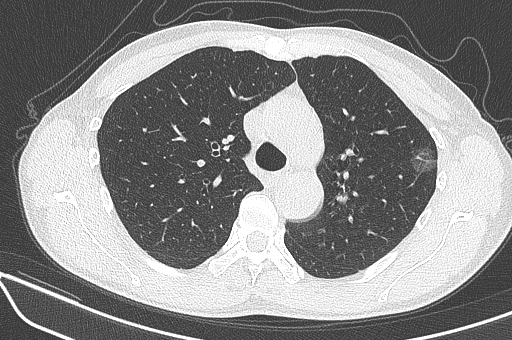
Thoracic CT, transverse slice, lung window.
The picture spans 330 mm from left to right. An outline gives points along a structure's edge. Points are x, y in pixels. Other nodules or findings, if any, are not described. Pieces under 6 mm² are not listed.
A nodule is seen within the left lung; it measures about 19 x 17 mm here. Its edge follows 422,145 431,145 432,154 434,156 433,166 425,172 416,170 412,162 414,154 413,150. Suspicious for primary lung cancer.